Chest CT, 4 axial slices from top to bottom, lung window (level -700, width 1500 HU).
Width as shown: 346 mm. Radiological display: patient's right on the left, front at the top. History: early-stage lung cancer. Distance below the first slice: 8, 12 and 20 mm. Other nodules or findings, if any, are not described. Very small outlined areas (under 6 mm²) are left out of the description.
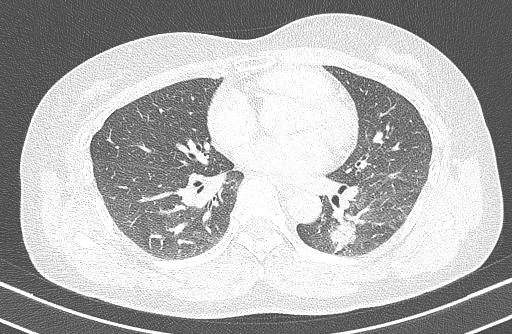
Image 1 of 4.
This slice shows a lesion within the left lung, posteriorly, about 20 x 19 mm.
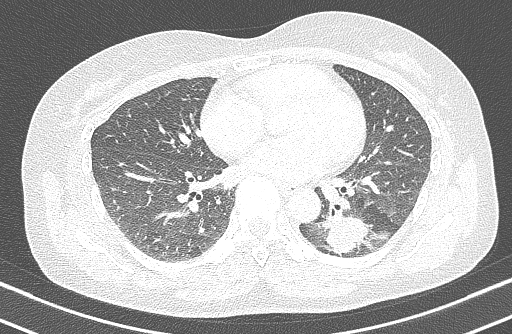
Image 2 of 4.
There is a solid lesion within the lower left lung, toward the back, measuring about 29 by 28 mm on this slice.
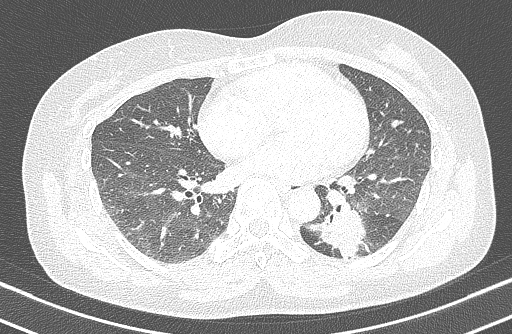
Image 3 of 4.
At this level it is about 3.0 x 2.8 cm.
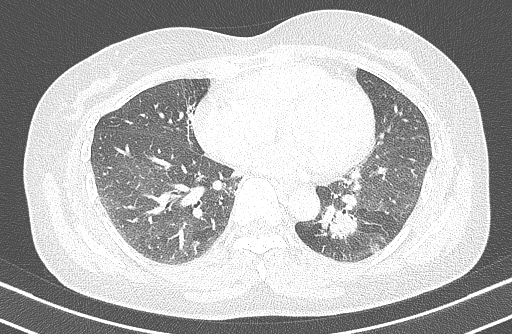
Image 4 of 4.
At this level it is about 2.3 x 1.8 cm.
IMPRESSION: Solid mass measuring 30 by 28 mm on its widest slice and 33 mm from top to bottom, volume about 11 mL. In keeping with the known early-stage lung cancer.